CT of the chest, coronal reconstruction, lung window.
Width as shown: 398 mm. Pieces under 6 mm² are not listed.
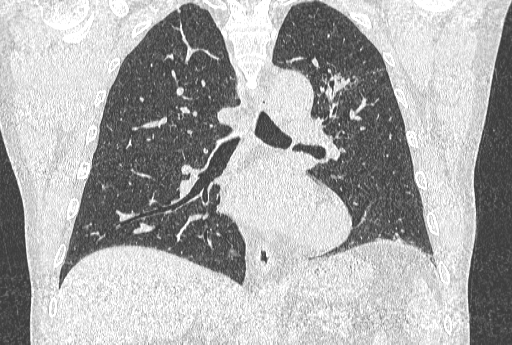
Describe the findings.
A lesion is seen in the left lung, surrounded by aerated lung; it measures about 2.8 x 1.7 cm here. Primary lung cancer should be considered.